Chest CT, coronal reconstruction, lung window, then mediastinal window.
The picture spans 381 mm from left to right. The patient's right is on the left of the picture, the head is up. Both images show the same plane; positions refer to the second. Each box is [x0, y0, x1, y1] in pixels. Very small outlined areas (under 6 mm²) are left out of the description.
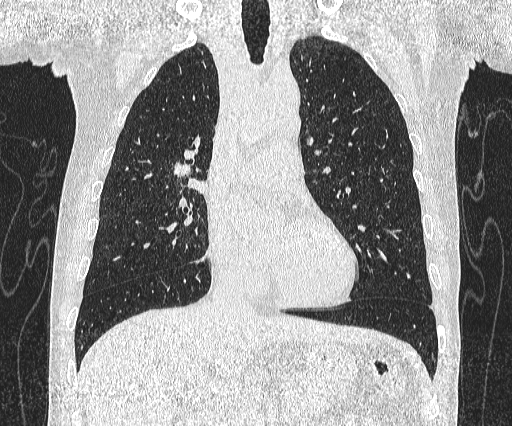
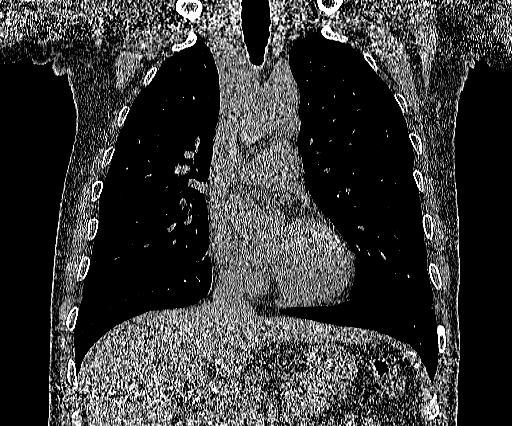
Description: This plane shows a lesion in the mid right lung, about 1.6 x 1.1 cm. Only the margin of the tumor lies in this plane. It lies within [173, 161, 193, 175].